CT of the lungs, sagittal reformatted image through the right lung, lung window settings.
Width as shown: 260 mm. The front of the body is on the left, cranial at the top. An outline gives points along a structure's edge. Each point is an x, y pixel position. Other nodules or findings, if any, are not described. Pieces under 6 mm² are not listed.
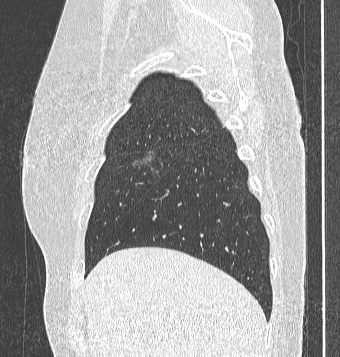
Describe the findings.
A nodule is seen within the mid right lung, with aerated lung around it; it measures about 22 by 14 mm here. Concerning for primary lung cancer.
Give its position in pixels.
Its outline runs through (150, 150) (153, 150) (152, 166) (151, 165) (149, 166) (148, 169) (146, 170) (143, 169) (138, 170) (135, 165) (134, 166) (130, 165) (129, 162) (131, 159) (145, 157) (146, 154).